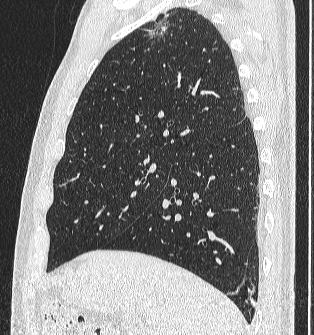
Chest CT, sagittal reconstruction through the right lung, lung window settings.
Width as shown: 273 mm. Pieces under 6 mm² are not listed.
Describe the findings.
This plane shows a nodule within the upper right lung, toward the front, about 35 by 18 mm. Primary lung cancer should be considered.